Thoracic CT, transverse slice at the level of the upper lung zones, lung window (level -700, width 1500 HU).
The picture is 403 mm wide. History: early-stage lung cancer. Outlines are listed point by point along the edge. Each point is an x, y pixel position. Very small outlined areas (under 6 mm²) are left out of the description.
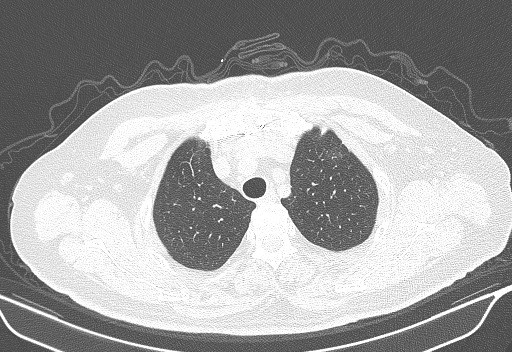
Description: Nodule in the upper left lung, surrounded by aerated lung, toward the front, about 1.1 x 1.0 cm in this plane. This slice lies near the upper end of the tumor. Its outline runs through 333,150 334,151 338,150 341,153 340,154 341,158 338,160 339,161 337,159 335,160 330,157.